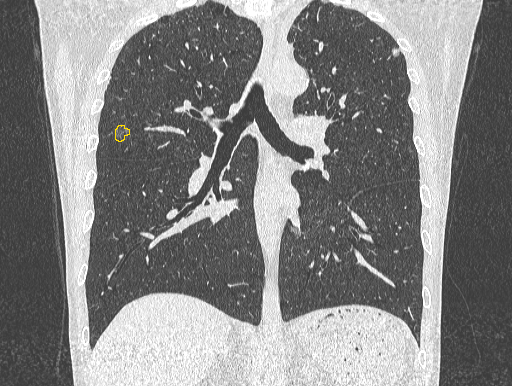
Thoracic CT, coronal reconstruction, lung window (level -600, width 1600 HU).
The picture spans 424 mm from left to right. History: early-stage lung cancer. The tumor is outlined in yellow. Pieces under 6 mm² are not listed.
{"findings": "This plane shows a nodule within the mid right lung, with aerated lung around it, about 13 by 11 mm.", "impression": "This is the known early-stage lung cancer."}